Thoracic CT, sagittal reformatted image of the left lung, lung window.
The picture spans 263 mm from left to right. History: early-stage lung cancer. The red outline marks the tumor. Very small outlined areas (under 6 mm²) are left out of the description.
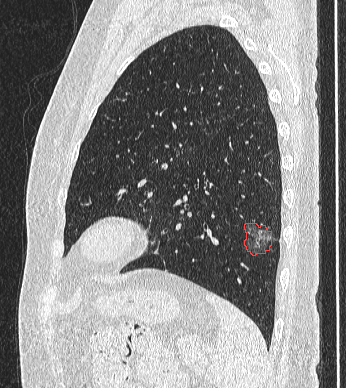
- Findings: This plane shows a nodule within the lower left lung, with aerated lung around it, toward the back, about 26 x 22 mm.
- Impression: In keeping with the known early-stage lung cancer.